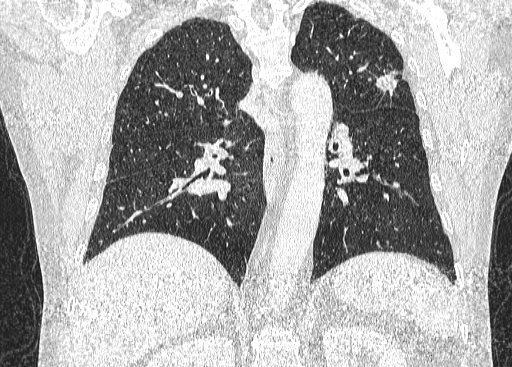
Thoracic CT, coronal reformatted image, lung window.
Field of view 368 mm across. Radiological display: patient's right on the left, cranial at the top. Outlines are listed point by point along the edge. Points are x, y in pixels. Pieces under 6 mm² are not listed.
{"findings": "This plane shows a solid nodule within the upper left lung, with aerated lung around it, about 20 by 16 mm.", "position": "Its edge follows 387,71 395,72 395,78 397,84 392,90 391,94 383,95 380,89 375,84 375,81 377,75 385,75.", "impression": "Concerning for primary lung cancer."}